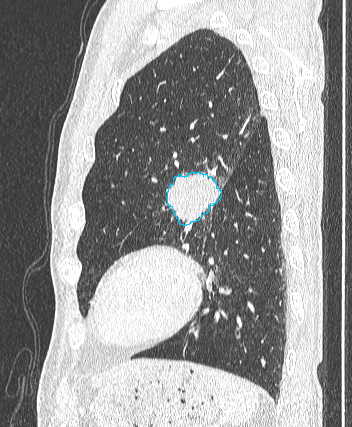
Thoracic CT, sagittal reformatted image through the left lung, lung window (level -600, width 1500 HU).
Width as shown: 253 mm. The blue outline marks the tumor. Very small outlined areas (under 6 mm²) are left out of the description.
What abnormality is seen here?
This plane shows a solid mass within the mid left lung, with aerated lung around it, about 40 by 36 mm. Concerning for primary lung cancer.